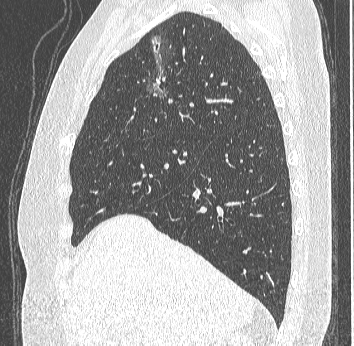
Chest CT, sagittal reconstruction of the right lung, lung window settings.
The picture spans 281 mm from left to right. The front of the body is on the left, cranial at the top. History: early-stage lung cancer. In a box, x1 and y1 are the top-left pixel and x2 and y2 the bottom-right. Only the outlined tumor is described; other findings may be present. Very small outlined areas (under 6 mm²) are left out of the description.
Nodule in the upper right lung, surrounded by aerated lung, about 48 by 23 mm in this plane. Location on the image: x1=148 y1=42 x2=170 y2=101. In keeping with the known early-stage lung cancer.